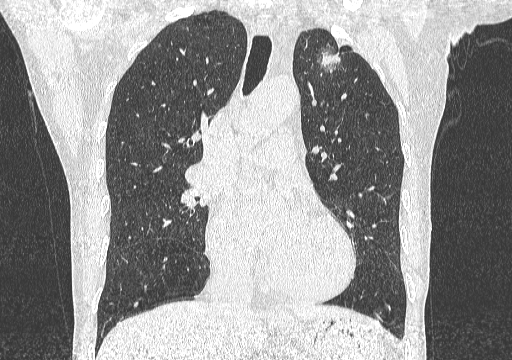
Thoracic CT, coronal reformat, lung window (level -600, width 1500 HU).
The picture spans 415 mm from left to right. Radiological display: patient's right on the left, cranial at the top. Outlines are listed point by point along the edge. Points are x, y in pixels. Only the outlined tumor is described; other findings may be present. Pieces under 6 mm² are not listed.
FINDINGS: There is a solid nodule in the upper left lung, surrounded by aerated lung, measuring about 2.3 x 1.9 cm on this plane. Outline: (321, 47) (325, 48) (331, 47) (332, 51) (335, 54) (338, 54) (340, 56) (341, 59) (340, 67) (335, 68) (333, 72) (328, 72) (324, 68) (321, 67) (321, 64) (319, 62) (320, 56) (322, 54) (320, 51).
Impression: Primary lung cancer should be considered.